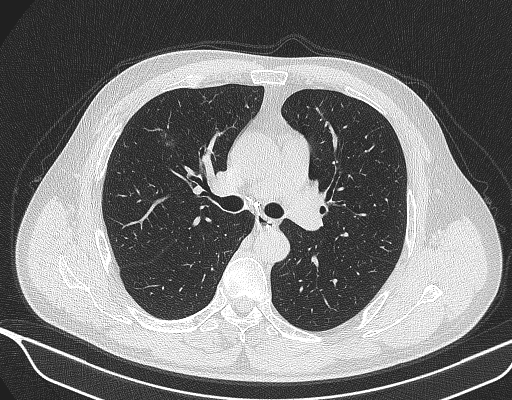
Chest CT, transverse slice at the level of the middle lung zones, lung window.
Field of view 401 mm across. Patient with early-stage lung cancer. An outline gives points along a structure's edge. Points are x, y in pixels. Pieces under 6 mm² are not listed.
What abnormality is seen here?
Ground-glass nodule in the mid right lung, surrounded by aerated lung, anteriorly, about 19 x 13 mm in this plane. In keeping with the known early-stage lung cancer.
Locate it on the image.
Its edge follows (160, 131) (162, 132) (169, 131) (172, 136) (176, 138) (176, 142) (174, 144) (176, 147) (174, 149) (167, 146) (165, 143) (160, 142) (160, 139) (162, 137) (158, 134).